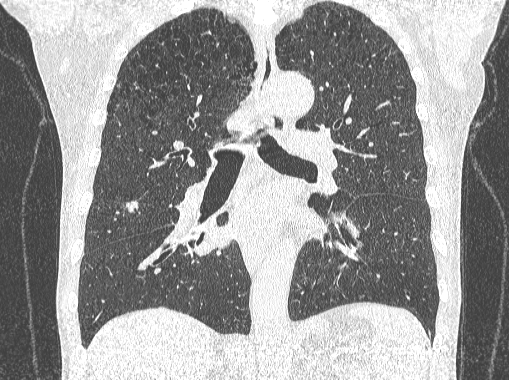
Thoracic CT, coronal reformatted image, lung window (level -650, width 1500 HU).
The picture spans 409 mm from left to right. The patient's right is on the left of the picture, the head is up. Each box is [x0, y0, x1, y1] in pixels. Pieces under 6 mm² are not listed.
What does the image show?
There is a solid nodule in the right lung, surrounded by aerated lung, measuring about 1.4 x 1.0 cm on this plane. Suspicious for primary lung cancer.
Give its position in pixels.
Location on the image: [126, 198, 138, 213].